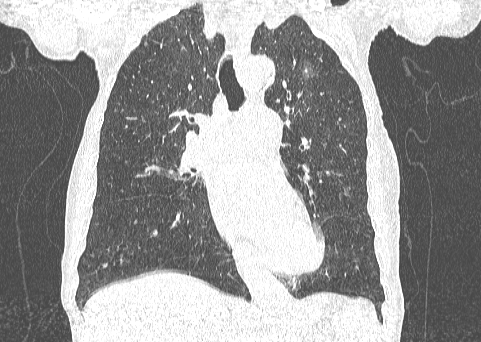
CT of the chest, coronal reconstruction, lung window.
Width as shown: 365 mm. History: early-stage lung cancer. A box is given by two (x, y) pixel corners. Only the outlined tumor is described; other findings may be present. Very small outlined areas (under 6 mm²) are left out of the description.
Description: Nodule in the upper left lung, surrounded by aerated lung, about 14 by 7 mm in this plane. Position: (305, 62)-(313, 79).
Summary: In keeping with the known early-stage lung cancer.